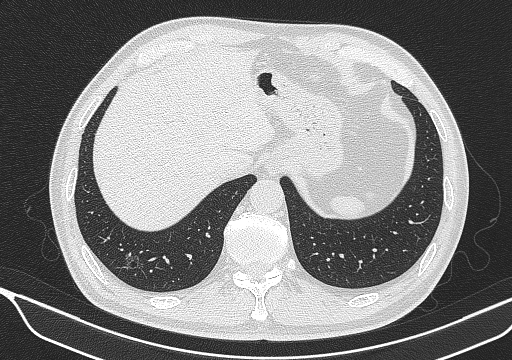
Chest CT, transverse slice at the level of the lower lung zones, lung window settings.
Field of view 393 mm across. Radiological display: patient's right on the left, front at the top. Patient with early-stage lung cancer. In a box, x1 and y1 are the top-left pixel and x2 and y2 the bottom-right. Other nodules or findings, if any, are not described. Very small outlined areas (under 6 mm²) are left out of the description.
- Findings: Pure ground-glass nodule within the lower right lung, with aerated lung around it, posteriorly, about 13 x 13 mm in this plane.
- Position: x1=124 y1=254 x2=140 y2=269.
- Impression: In keeping with the known early-stage lung cancer.